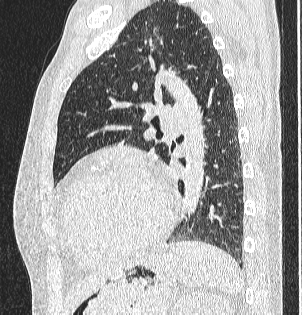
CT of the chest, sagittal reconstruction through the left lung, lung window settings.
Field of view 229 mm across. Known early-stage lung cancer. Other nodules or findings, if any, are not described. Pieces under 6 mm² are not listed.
{"findings": "A nodule is seen in the upper left lung, surrounded by aerated lung; it measures about 2.4 x 1.7 cm here.", "impression": "In keeping with the known early-stage lung cancer."}